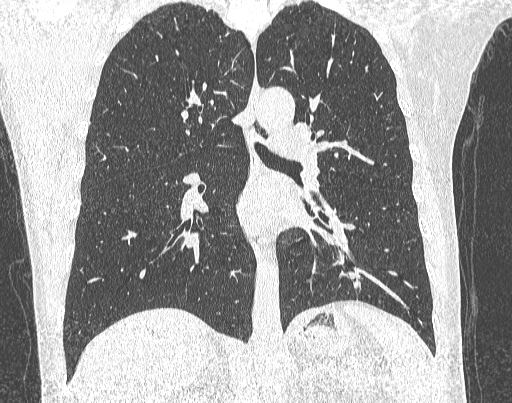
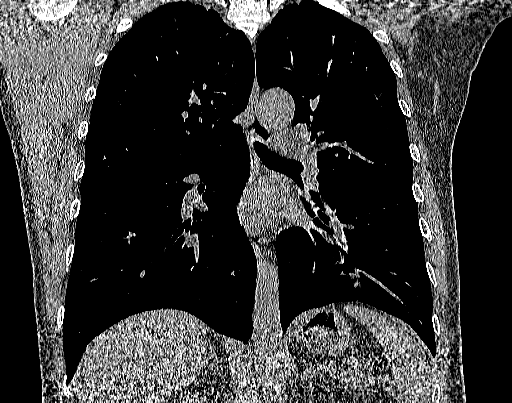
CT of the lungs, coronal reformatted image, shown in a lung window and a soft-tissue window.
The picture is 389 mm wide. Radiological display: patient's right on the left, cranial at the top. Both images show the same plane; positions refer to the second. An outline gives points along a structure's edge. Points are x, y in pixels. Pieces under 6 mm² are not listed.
This plane shows a solid nodule in the lower left lung, surrounded by aerated lung, about 2.2 x 2.0 cm. Outline: 343,267 347,271 349,269 352,270 356,269 357,267 363,267 367,271 367,274 359,276 360,280 359,289 356,289 354,287 354,284 351,279 346,277 341,278 339,277 339,274. Concerning for primary lung cancer.